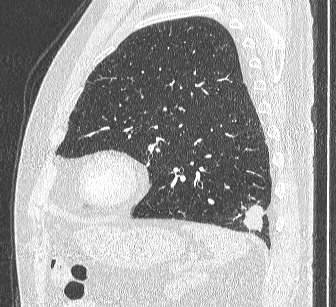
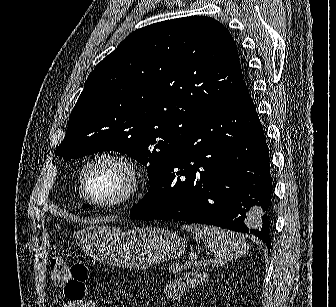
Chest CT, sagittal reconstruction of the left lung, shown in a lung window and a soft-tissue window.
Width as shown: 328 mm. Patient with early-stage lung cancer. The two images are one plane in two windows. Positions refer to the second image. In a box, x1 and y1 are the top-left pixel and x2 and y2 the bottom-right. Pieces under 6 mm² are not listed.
FINDINGS: Solid mass in the lower left lung, posteriorly, about 3.2 x 2.3 cm in this plane. Location on the image: x1=242 y1=200 x2=264 y2=231.
Impression: This is the known early-stage lung cancer.